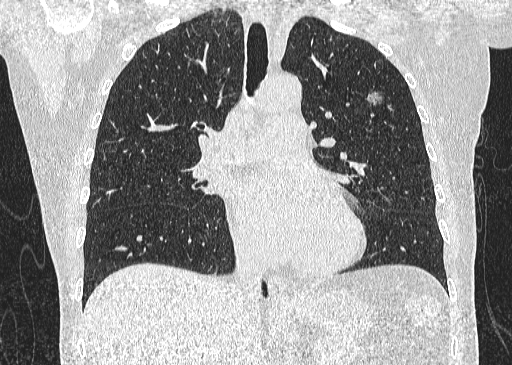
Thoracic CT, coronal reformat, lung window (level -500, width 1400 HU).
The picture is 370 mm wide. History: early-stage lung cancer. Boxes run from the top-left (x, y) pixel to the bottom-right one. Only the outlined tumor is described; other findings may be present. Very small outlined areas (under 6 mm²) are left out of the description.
This plane shows a nodule within the left lung, with aerated lung around it, about 15 by 13 mm. Position: (367, 87) to (383, 106). This is the known early-stage lung cancer.